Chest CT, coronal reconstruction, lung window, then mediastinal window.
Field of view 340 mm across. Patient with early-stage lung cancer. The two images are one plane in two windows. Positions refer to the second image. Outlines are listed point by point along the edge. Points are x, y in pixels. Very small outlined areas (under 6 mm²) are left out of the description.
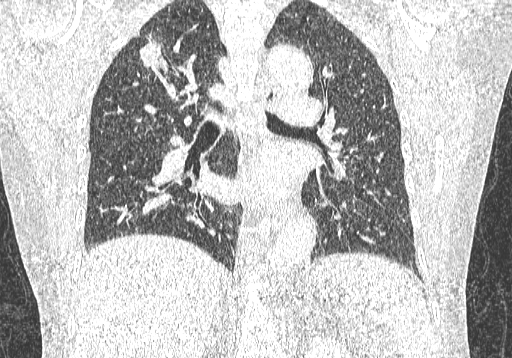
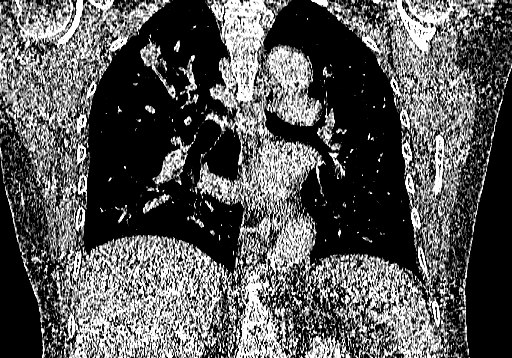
Solid lesion within the upper right lung, with aerated lung around it, about 28 by 22 mm in this plane. It has a median attenuation of about 50 HU. Outline: (154, 33) (158, 33) (159, 35) (159, 46) (162, 50) (162, 55) (166, 59) (170, 60) (170, 64) (166, 64) (164, 70) (160, 70) (157, 74) (154, 73) (153, 70) (145, 70) (142, 57) (138, 53) (139, 48) (145, 47) (149, 43) (150, 39) (153, 38). In keeping with the known early-stage lung cancer.